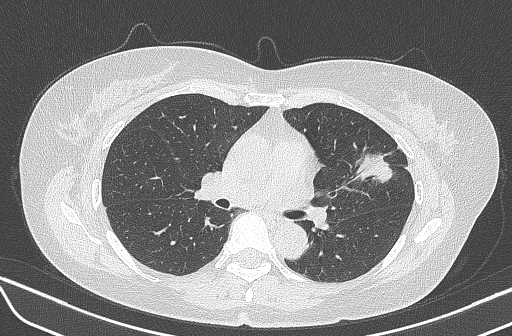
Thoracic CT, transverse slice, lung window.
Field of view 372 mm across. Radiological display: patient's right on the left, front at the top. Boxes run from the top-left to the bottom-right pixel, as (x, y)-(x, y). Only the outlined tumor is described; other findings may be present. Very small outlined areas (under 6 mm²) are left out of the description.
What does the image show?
This slice shows a solid lesion in the mid left lung, surrounded by aerated lung, about 2.7 x 2.4 cm. Concerning for primary lung cancer.
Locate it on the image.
Its bounding box is (357, 151)-(392, 183).